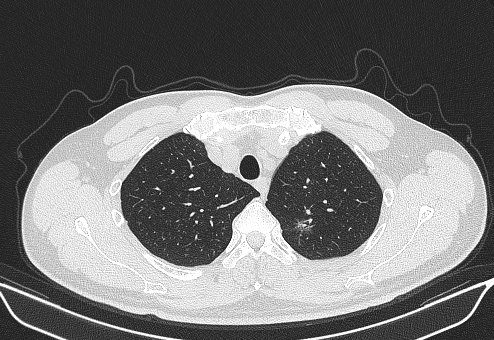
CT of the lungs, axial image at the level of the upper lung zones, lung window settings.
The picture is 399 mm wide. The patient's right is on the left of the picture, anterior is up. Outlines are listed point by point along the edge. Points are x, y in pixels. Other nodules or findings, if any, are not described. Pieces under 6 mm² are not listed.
- Findings: Nodule within the upper left lung, with aerated lung around it, about 2.0 x 1.4 cm in this plane.
- Position: 302,217 305,218 306,220 307,218 310,217 312,218 314,222 313,225 311,226 311,228 305,234 302,233 298,229 295,232 292,231 292,227 294,226 296,220.
- Impression: Suspicious for primary lung cancer.